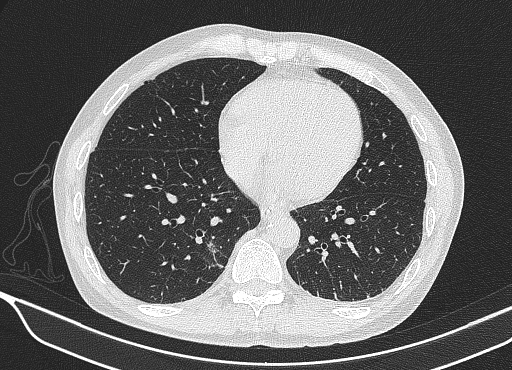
CT of the chest, axial image, lung window settings.
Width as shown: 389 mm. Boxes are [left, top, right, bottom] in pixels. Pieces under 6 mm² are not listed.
Nodule within the lower right lung, posteriorly, about 13 by 7 mm in this plane. Position: [207, 241, 218, 255]. Suspicious for primary lung cancer.